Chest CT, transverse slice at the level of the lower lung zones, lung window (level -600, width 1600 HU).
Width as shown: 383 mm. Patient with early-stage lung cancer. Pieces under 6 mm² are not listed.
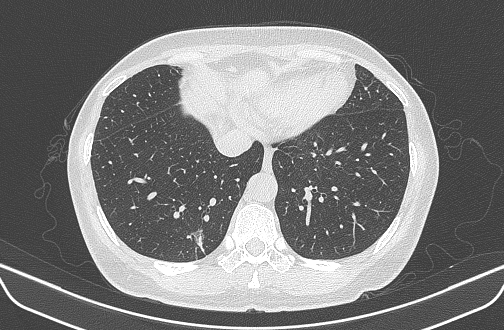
{"findings": "A nodule is seen in the lower right lung, surrounded by aerated lung, posteriorly; it measures about 1.6 x 1.0 cm here. The tumor is larger on the slices below."}